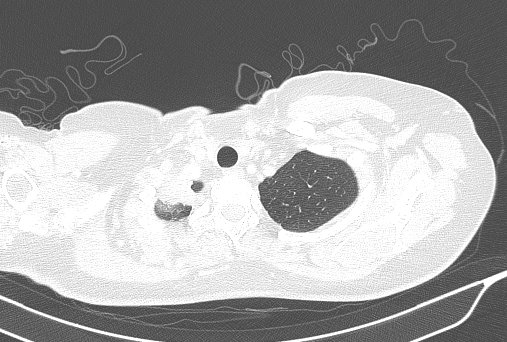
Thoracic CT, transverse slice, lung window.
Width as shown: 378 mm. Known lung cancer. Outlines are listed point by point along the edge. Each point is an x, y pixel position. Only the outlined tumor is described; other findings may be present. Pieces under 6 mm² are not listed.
FINDINGS: There is a lesion in the upper right lung, measuring about 29 by 22 mm on this slice. The tumor is larger on the slices below. Its edge follows 173,180 180,182 182,184 182,188 191,194 195,195 197,197 197,200 193,202 190,206 186,205 177,206 175,208 172,208 169,204 167,204 162,200 160,198 160,195 162,193 167,192 168,189 172,186 171,182.